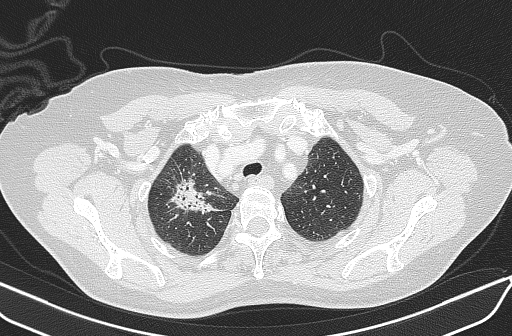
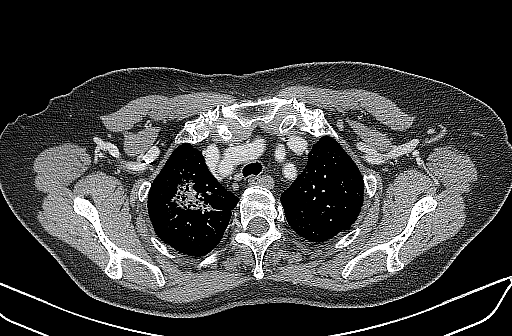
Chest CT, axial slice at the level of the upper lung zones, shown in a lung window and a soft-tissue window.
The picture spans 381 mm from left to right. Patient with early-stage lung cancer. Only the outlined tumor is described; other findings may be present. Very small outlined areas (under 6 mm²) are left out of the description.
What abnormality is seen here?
This slice shows a solid mass within the upper right lung, with aerated lung around it, about 34 by 23 mm. In keeping with the known early-stage lung cancer.